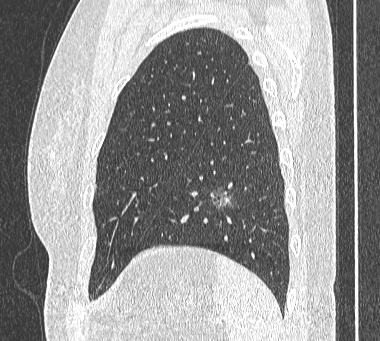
CT of the lungs, sagittal reconstruction through the left lung, lung window (level -600, width 1500 HU).
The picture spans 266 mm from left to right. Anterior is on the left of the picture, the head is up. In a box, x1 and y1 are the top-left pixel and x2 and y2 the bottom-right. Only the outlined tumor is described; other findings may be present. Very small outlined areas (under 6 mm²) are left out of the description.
A lesion is seen within the lower left lung, with aerated lung around it; it measures about 18 by 17 mm here. Its bounding box is x1=212 y1=188 x2=232 y2=210. Primary lung cancer should be considered.